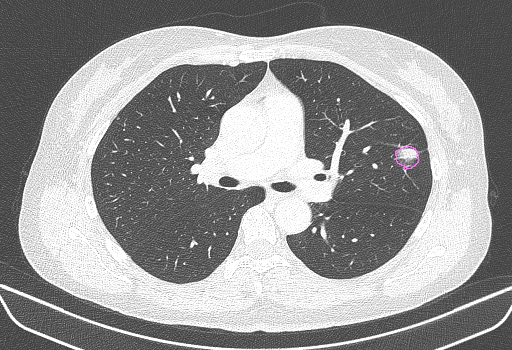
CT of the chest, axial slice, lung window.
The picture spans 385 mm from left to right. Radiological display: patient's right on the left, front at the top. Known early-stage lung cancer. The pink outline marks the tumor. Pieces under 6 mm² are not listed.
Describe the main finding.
There is a solid nodule in the mid left lung, surrounded by aerated lung, measuring about 18 x 16 mm on this slice. This is the known early-stage lung cancer.